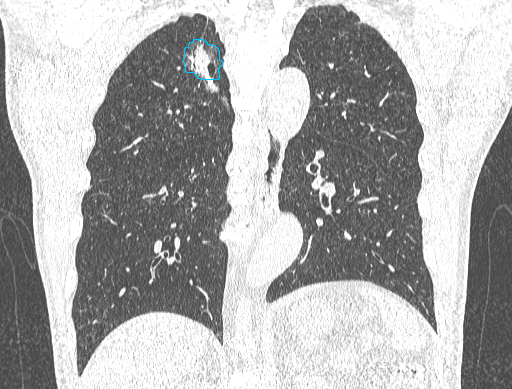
Thoracic CT, coronal reformat, lung window (level -700, width 1500 HU).
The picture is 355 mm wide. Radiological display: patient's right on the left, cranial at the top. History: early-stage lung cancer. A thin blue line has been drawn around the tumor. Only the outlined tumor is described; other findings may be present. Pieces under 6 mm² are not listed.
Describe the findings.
A mass is seen within the upper right lung; it measures about 32 by 27 mm here. In keeping with the known early-stage lung cancer.